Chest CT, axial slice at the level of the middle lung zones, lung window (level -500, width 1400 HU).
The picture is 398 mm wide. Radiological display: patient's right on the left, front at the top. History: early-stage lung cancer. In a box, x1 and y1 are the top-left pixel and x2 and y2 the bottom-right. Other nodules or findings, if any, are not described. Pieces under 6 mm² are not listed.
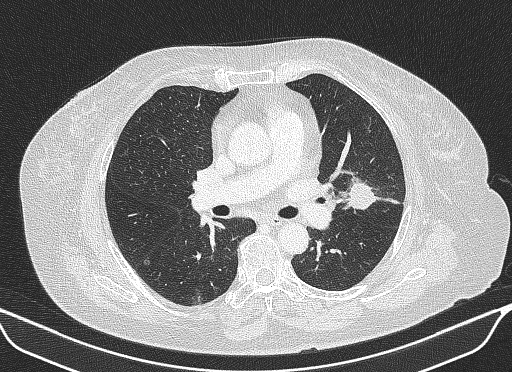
Findings: There is a solid nodule within the mid left lung, with aerated lung around it, measuring about 28 by 26 mm on this slice. Location on the image: x1=344 y1=179 x2=378 y2=211.
Conclusion: This is the known early-stage lung cancer.